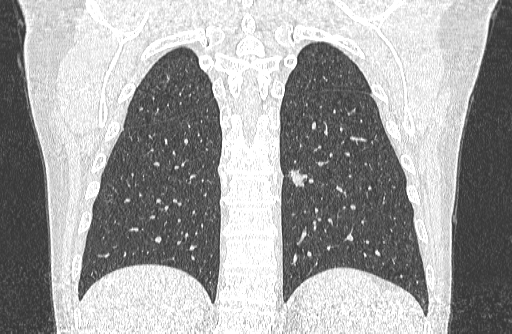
CT of the lungs, coronal reconstruction, lung window.
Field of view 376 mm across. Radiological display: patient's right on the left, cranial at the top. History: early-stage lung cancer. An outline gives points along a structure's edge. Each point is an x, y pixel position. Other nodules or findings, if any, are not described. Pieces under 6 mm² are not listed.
Description: This plane shows a solid nodule in the left lung, about 15 x 12 mm. Its outline runs through 292,172 299,172 305,174 306,176 305,186 296,187 293,178 291,176.
Summary: This is the known early-stage lung cancer.